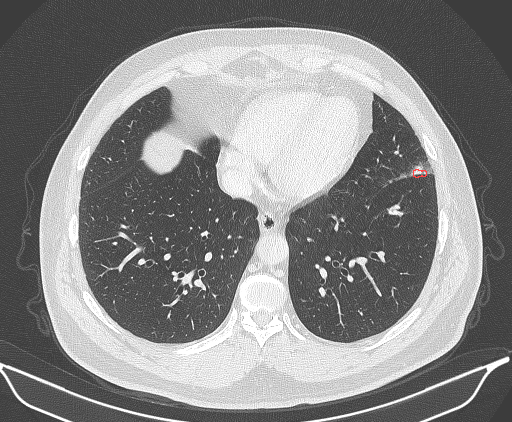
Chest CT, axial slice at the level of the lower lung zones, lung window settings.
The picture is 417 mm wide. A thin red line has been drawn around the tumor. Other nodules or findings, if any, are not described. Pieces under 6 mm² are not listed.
This slice shows a lesion in the lower left lung, surrounded by aerated lung, about 10 x 6 mm. The tumor is larger on the slices above.